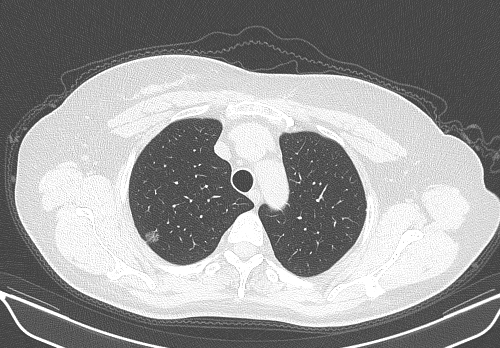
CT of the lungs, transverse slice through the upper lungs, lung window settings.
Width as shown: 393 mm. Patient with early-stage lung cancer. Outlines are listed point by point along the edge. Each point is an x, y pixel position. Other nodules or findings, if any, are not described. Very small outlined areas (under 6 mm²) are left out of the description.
FINDINGS: There is a nodule in the upper right lung, toward the back, measuring about 13 by 10 mm on this slice. Its edge follows 151,230 153,231 156,230 159,233 158,235 159,238 153,243 147,241 145,238 145,235.
Conclusion: In keeping with the known early-stage lung cancer.